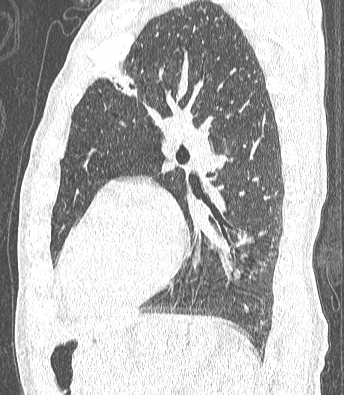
CT of the lungs, sagittal reconstruction through the left lung, lung window settings.
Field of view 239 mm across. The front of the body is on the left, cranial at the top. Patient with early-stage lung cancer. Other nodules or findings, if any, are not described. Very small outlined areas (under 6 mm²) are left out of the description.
{"findings": "A nodule is seen within the upper left lung, toward the front; it measures about 24 by 15 mm here.", "impression": "This is the known early-stage lung cancer."}